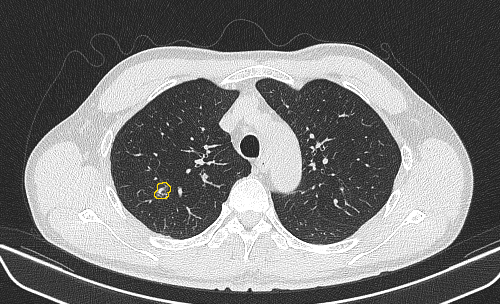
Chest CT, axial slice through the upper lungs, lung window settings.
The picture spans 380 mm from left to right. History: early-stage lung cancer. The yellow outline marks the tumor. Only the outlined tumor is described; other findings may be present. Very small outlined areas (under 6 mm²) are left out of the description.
Findings: A nodule is seen within the upper right lung, with aerated lung around it; it measures about 13 by 10 mm here.
IMPRESSION: This is the known early-stage lung cancer.